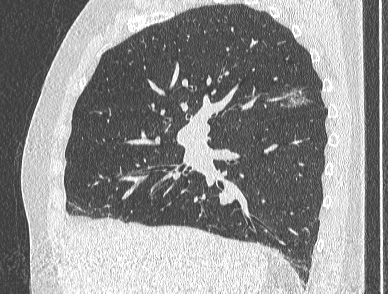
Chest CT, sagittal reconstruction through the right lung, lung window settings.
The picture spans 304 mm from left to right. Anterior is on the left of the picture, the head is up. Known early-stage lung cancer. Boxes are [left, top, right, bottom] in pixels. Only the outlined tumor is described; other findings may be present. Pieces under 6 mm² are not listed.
- Findings: This plane shows a nodule within the mid right lung, with aerated lung around it, toward the back, about 19 x 18 mm.
- Position: [283, 87, 303, 108].
- Impression: In keeping with the known early-stage lung cancer.